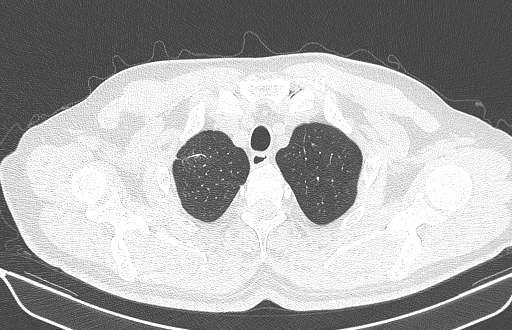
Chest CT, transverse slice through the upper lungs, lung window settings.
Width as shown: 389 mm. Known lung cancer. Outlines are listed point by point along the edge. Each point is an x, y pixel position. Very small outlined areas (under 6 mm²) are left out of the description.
Description: A lesion is seen in the upper right lung, surrounded by aerated lung; it measures about 10 x 9 mm here. The tumor is larger on the slices below. Its outline runs through 195,150 200,150 203,152 204,154 203,158 200,160 193,159 192,153.